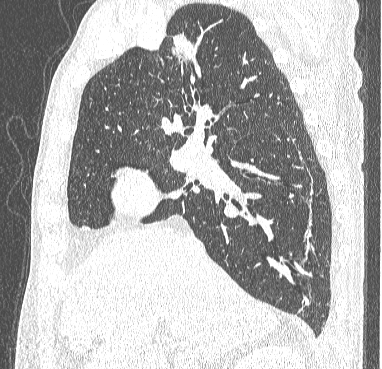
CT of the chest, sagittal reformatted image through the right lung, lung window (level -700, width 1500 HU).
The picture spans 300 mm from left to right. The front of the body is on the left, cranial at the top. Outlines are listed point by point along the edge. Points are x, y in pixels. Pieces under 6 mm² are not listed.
There is a solid mass in the upper right lung, surrounded by aerated lung, measuring about 30 by 20 mm on this plane. Outline: 175,33 186,33 187,34 187,36 190,39 192,44 197,48 196,52 197,63 180,63 179,59 175,58 174,53 172,51 172,48 174,46 173,39 175,36. Suspicious for primary lung cancer.